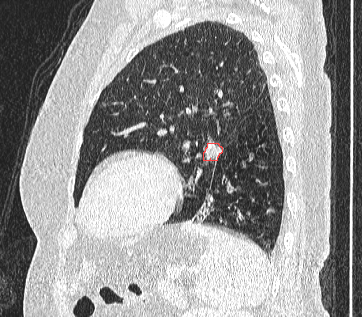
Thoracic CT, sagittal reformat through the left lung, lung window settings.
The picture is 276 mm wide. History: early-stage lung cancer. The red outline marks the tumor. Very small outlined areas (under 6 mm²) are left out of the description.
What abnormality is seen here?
Nodule in the left lung, surrounded by aerated lung, about 1.6 x 1.4 cm in this plane. In keeping with the known early-stage lung cancer.